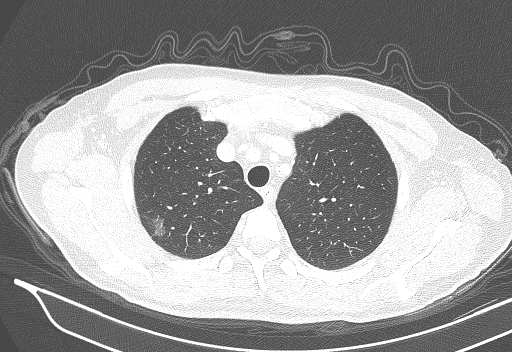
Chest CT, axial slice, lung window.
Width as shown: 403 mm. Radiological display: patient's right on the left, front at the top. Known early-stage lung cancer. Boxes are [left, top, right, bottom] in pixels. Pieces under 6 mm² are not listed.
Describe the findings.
This slice shows a nodule within the upper right lung, with aerated lung around it, posteriorly, about 17 x 15 mm. In keeping with the known early-stage lung cancer.
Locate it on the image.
Position: [152, 218, 168, 237].